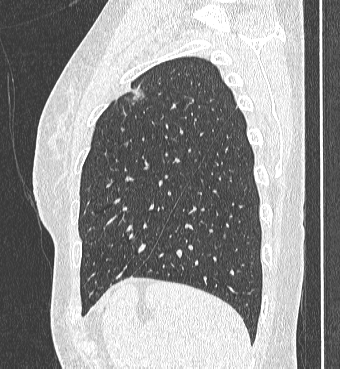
Chest CT, sagittal reconstruction of the left lung, lung window.
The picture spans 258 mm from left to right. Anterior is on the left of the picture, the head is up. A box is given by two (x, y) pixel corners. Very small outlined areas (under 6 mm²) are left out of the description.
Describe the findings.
A nodule is seen in the upper left lung; it measures about 18 by 16 mm here. Suspicious for primary lung cancer.
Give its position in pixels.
It lies within (124, 86)-(144, 103).